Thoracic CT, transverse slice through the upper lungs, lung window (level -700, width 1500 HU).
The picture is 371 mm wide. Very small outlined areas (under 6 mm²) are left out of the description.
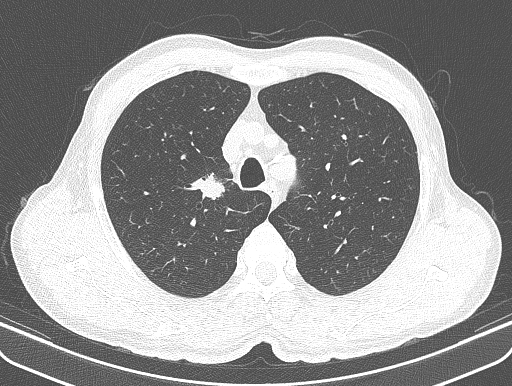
{"findings": "There is a solid nodule within the upper right lung, measuring about 24 by 18 mm on this slice.", "impression": "Primary lung cancer should be considered."}